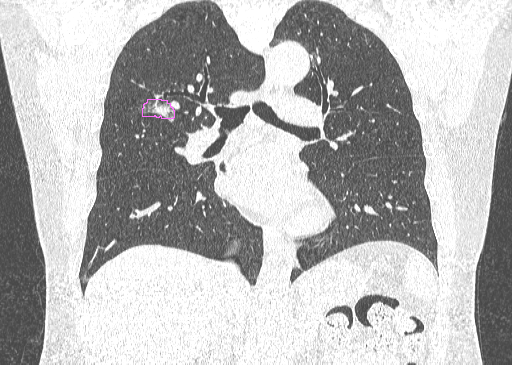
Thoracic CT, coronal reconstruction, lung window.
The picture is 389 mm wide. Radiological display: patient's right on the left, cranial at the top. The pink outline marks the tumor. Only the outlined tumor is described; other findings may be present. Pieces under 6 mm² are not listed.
{"findings": "There is a nodule in the right lung, surrounded by aerated lung, measuring about 24 x 17 mm on this plane.", "impression": "Concerning for primary lung cancer."}